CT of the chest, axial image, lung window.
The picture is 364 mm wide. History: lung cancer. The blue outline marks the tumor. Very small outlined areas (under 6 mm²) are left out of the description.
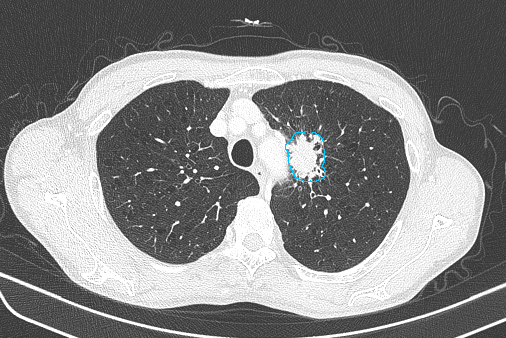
There is a mass in the upper left lung, measuring about 38 x 30 mm on this slice. In keeping with the known lung cancer.